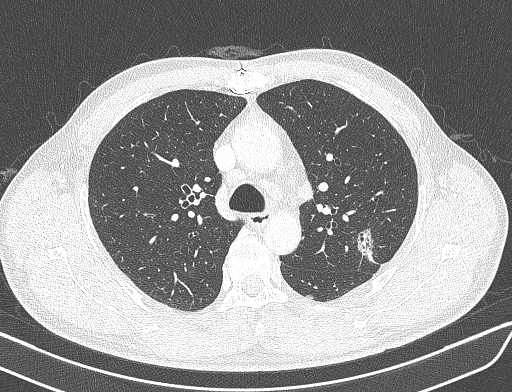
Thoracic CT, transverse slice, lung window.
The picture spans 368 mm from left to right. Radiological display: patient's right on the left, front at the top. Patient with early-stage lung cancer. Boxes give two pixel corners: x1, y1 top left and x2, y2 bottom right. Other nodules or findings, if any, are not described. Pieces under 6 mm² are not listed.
Findings: This slice shows a nodule in the left lung, surrounded by aerated lung, posteriorly, about 2.0 x 1.3 cm. Position: x1=356 y1=230 x2=372 y2=256.
Impression: This is the known early-stage lung cancer.